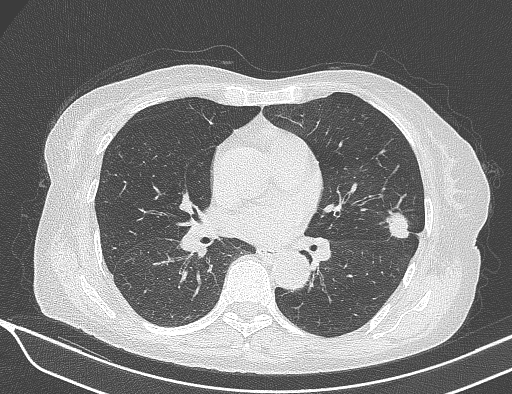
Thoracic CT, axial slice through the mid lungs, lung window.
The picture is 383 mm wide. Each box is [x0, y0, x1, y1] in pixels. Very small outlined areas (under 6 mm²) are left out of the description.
A solid nodule is seen in the mid left lung, surrounded by aerated lung; it measures about 2.2 x 1.7 cm here. Its bounding box is [386, 213, 409, 239]. Suspicious for primary lung cancer.